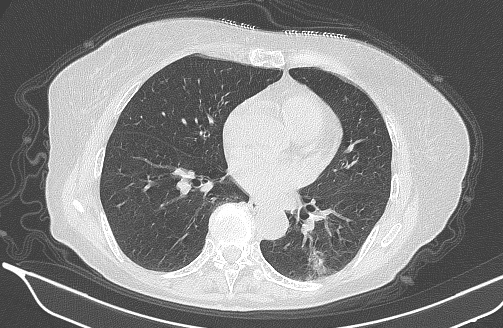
CT of the chest, axial image, lung window settings.
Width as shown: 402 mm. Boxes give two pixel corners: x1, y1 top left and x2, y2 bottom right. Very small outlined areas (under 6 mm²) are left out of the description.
Description: There is a nodule within the left lung, with aerated lung around it, posteriorly, measuring about 20 x 16 mm on this slice. Its bounding box is x1=307 y1=250 x2=328 y2=273.
IMPRESSION: Primary lung cancer should be considered.